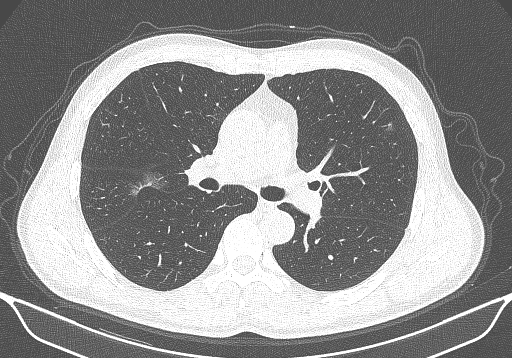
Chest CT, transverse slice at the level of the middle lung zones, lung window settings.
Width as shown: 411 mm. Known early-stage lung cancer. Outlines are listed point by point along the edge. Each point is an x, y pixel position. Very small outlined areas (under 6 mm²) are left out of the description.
{"findings": "A mass is seen within the mid right lung, with aerated lung around it; it measures about 3.2 x 2.0 cm here.", "position": "Its outline runs through (149, 171) (153, 173) (159, 173) (166, 182) (165, 186) (161, 188) (155, 186) (153, 189) (147, 186) (140, 190) (137, 197) (134, 198) (128, 191) (130, 190) (129, 188) (131, 183) (134, 182) (138, 184) (144, 181) (146, 174).", "impression": "In keeping with the known early-stage lung cancer."}